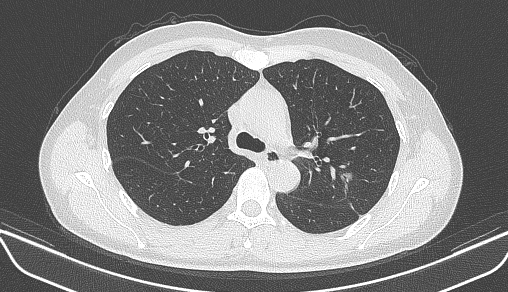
Chest CT, transverse slice, lung window.
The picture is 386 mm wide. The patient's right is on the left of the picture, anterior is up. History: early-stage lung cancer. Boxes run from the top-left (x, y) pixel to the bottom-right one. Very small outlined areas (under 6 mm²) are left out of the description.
On this image: Nodule in the left lung, surrounded by aerated lung, toward the back, about 13 by 13 mm in this plane. The tumor is larger on the slices above. Its bounding box is (340, 172) to (355, 188).